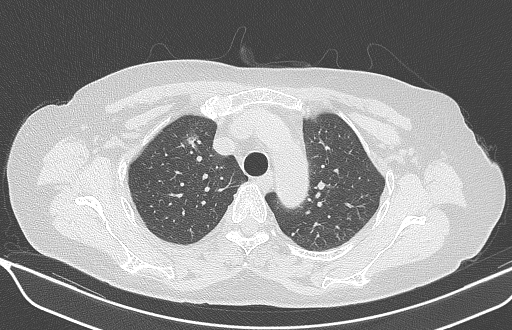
CT of the chest, axial slice at the level of the upper lung zones, lung window settings.
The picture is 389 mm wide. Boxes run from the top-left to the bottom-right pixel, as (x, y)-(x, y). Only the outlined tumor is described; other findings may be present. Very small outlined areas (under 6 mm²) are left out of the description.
A nodule is seen in the upper right lung, surrounded by aerated lung, toward the front; it measures about 20 by 16 mm here. Its bounding box is (180, 132)-(201, 156). Suspicious for primary lung cancer.